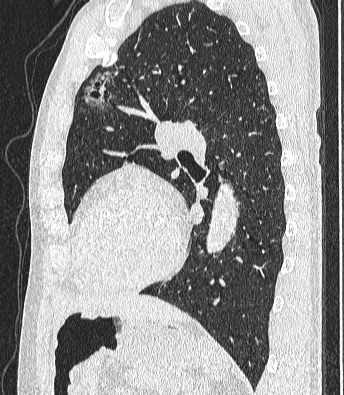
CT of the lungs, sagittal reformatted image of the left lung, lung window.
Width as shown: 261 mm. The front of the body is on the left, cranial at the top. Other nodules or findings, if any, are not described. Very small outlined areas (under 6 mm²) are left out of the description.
This plane shows a nodule in the upper left lung, toward the front, about 3.7 x 2.4 cm. Concerning for primary lung cancer.